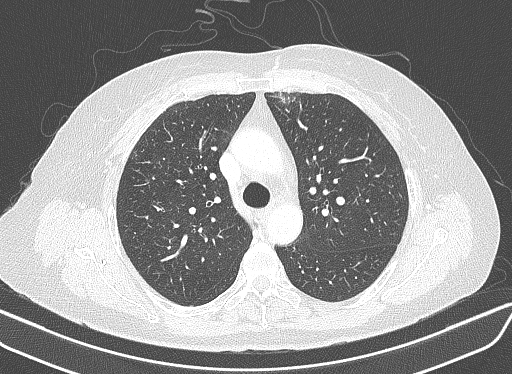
CT of the chest, transverse slice, lung window.
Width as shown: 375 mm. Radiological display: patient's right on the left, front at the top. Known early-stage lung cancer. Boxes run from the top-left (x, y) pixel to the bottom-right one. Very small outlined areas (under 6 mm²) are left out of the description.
FINDINGS: Nodule within the right lung, with aerated lung around it, about 11 x 9 mm in this plane. It lies within (146, 173) to (158, 186).
IMPRESSION: In keeping with the known early-stage lung cancer.